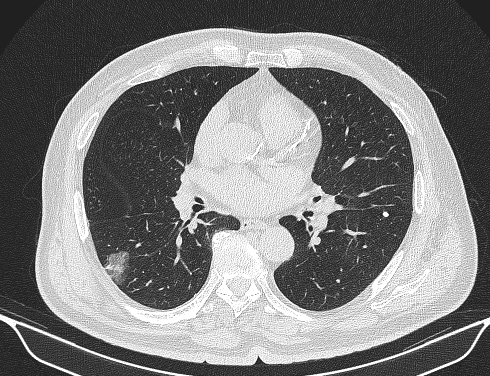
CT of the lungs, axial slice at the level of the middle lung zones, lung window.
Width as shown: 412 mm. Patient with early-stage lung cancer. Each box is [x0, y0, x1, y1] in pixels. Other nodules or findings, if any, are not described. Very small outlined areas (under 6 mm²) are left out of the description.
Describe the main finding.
There is a lesion within the mid right lung, posteriorly, measuring about 2.8 x 2.1 cm on this slice. This is the known early-stage lung cancer.
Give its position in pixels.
Location on the image: [105, 251, 130, 282].